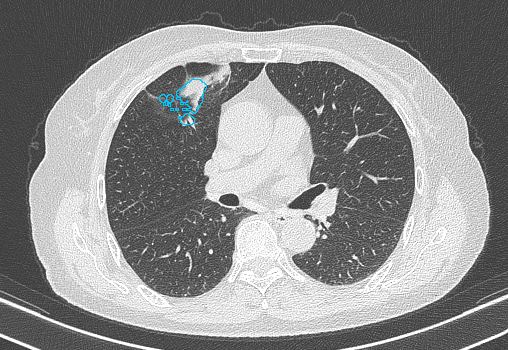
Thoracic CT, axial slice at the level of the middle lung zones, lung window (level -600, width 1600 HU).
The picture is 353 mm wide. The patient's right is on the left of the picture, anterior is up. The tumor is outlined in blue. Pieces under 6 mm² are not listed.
Findings: Four separate areas of tumor are outlined on this slice. The tumor lies in the mid right lung, surrounded by aerated lung, toward the front. Part 1 measures about 23 by 19 mm. Part 2 measures about 9 x 7 mm. Part 3 measures about 5 by 4 mm. Part 4 measures about 5 by 4 mm.
Impression: Primary lung cancer should be considered.